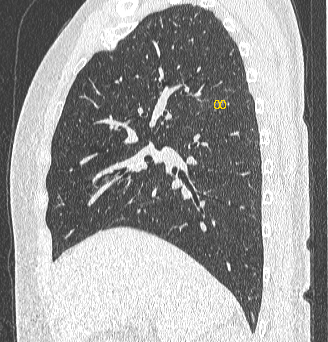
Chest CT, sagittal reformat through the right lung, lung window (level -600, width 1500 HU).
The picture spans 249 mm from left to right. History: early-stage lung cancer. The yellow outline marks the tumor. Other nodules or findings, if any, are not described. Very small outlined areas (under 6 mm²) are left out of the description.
Findings: Two separate areas of tumor are outlined on this plane. The tumor lies within the right lung, with aerated lung around it, posteriorly. Part 1 measures about 5 x 3 mm. Part 2 measures about 5 by 3 mm. Only the margin of the tumor lies in this plane.